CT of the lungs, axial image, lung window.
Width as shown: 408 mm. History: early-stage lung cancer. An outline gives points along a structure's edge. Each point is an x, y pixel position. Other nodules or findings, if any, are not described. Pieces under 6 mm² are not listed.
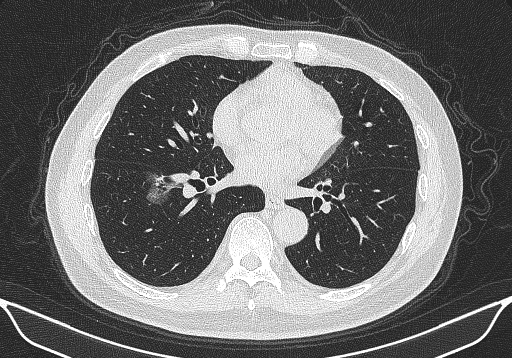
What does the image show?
There is a nodule in the right lung, surrounded by aerated lung, measuring about 2.6 x 2.5 cm on this slice. This is the known early-stage lung cancer.
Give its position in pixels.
Its edge follows 150,173 155,175 159,174 161,176 165,175 171,178 173,182 172,185 173,190 168,198 165,199 162,203 160,202 157,204 155,202 152,202 146,196 147,190 150,189 152,186 147,177 148,174.